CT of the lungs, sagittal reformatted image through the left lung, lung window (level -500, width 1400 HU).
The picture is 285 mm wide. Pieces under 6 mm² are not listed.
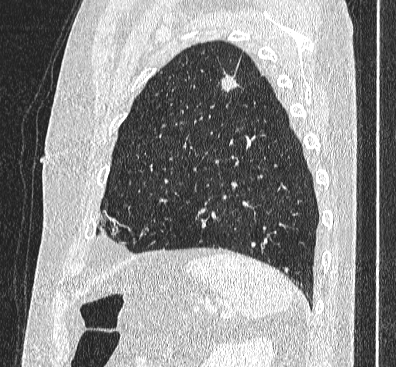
On this image: A solid nodule is seen in the upper left lung, surrounded by aerated lung; it measures about 1.6 x 1.3 cm here.
Summary: Primary lung cancer should be considered.